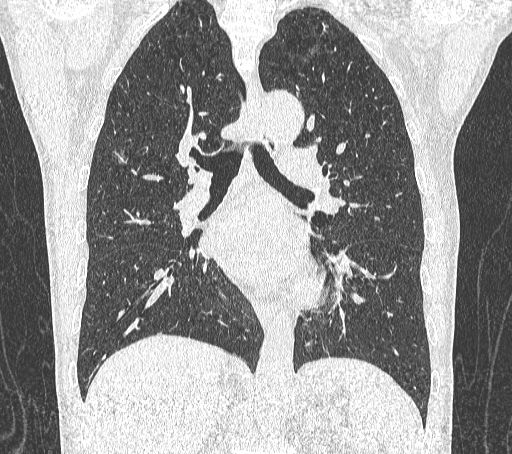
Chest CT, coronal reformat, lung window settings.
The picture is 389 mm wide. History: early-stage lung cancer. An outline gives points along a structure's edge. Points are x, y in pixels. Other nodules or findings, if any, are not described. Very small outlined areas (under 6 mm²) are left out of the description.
There is a nodule in the mid right lung, surrounded by aerated lung, measuring about 10 x 6 mm on this plane. Only the margin of the tumor lies in this plane. Its outline runs through 119,153 122,153 125,157 123,164 121,164 121,162 118,160.